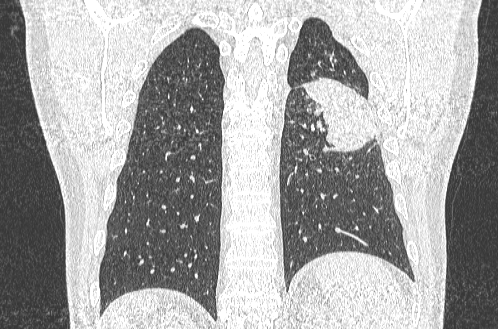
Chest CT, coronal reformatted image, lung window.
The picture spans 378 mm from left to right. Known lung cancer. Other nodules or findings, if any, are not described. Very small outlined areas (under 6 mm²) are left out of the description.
On this image: This plane shows a solid mass within the mid left lung, about 6.8 x 4.3 cm.
Impression: This is the known lung cancer.